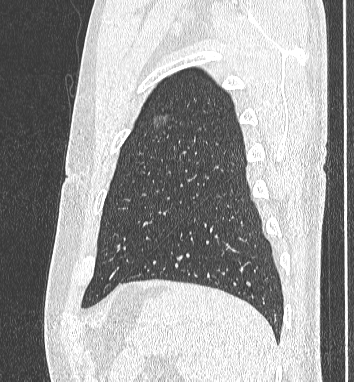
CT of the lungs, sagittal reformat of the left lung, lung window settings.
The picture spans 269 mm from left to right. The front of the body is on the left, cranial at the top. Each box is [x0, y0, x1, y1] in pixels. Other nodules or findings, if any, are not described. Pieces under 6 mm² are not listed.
Description: There is a nodule within the left lung, with aerated lung around it, measuring about 1.4 x 1.3 cm on this plane. Location on the image: [153, 112, 169, 128].
Impression: Concerning for primary lung cancer.